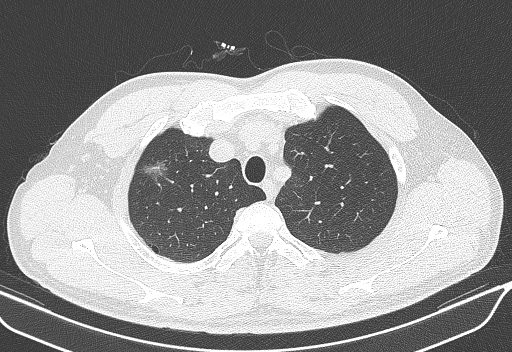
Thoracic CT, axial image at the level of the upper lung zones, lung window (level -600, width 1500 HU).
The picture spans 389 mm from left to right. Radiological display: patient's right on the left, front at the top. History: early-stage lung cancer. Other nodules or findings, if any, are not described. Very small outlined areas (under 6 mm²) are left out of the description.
On this image: Nodule in the upper right lung, surrounded by aerated lung, about 2.0 x 1.6 cm in this plane.
Conclusion: In keeping with the known early-stage lung cancer.